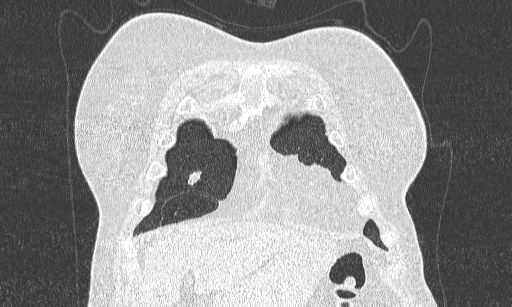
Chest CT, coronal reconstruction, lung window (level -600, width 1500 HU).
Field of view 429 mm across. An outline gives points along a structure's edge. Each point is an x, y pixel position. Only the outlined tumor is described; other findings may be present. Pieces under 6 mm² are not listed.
There is a solid nodule within the lower right lung, with aerated lung around it, measuring about 1.5 x 1.1 cm on this plane. Its edge follows 191,172 200,172 199,179 196,181 196,183 188,183 187,182 187,179. Concerning for primary lung cancer.